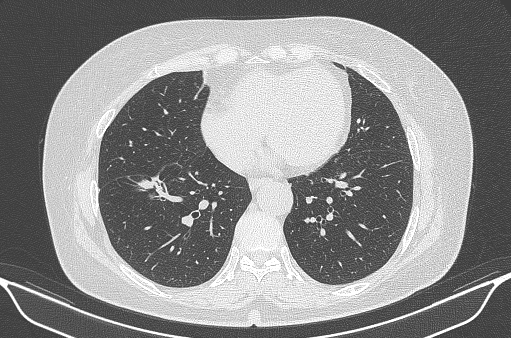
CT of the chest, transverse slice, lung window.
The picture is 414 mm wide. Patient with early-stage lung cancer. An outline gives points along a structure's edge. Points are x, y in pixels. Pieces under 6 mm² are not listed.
This slice shows a nodule in the right lung, surrounded by aerated lung, about 27 x 20 mm. Outline: 143,177 149,180 152,177 157,178 160,177 166,182 169,190 167,194 164,196 165,197 164,200 154,201 149,198 148,196 150,192 149,191 143,191 139,189 138,182. This is the known early-stage lung cancer.